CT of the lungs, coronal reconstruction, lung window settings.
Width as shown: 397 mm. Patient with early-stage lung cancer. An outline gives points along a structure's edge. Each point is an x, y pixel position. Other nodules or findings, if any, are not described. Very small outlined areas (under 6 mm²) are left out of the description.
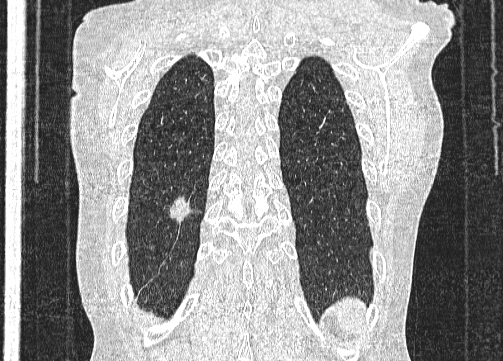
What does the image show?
Nodule in the lower right lung, surrounded by aerated lung, about 23 by 19 mm in this plane. In keeping with the known early-stage lung cancer.
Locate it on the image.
Its outline runs through 179,194 182,194 183,198 185,200 189,200 189,213 187,214 186,217 184,217 182,219 182,221 174,221 173,218 170,217 170,210 168,208 168,203 172,203 174,200 177,199.